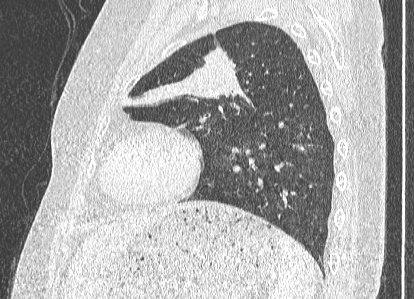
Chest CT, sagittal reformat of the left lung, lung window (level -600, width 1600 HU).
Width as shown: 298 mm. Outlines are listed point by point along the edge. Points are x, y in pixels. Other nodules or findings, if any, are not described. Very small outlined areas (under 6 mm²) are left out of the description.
On this image: This plane shows a solid mass within the left lung, with aerated lung around it, about 42 x 37 mm. Outline: (215, 49) (225, 51) (229, 59) (234, 61) (235, 74) (241, 84) (240, 91) (238, 94) (230, 95) (228, 99) (217, 95) (214, 98) (211, 96) (195, 98) (192, 94) (187, 94) (187, 88) (183, 84) (184, 79) (194, 73) (197, 65) (204, 65) (206, 54).
IMPRESSION: Primary lung cancer should be considered.